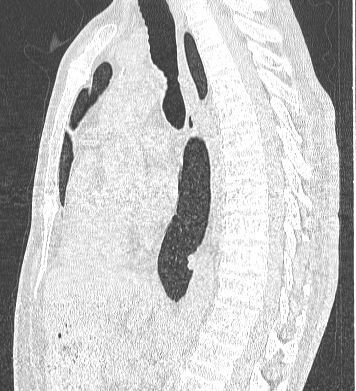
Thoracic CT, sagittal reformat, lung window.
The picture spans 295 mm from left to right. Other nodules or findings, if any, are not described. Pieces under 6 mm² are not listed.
{"findings": "A solid nodule is seen in the chest; it measures about 18 by 11 mm here.", "impression": "Suspicious for primary lung cancer."}